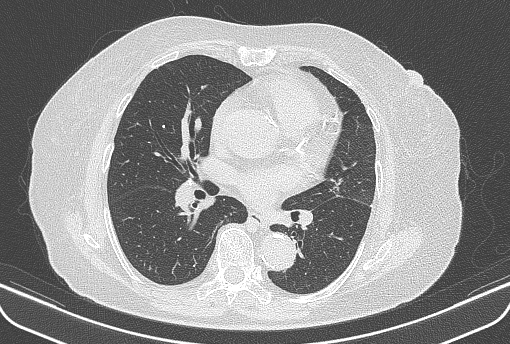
CT of the chest, axial image through the mid lungs, lung window.
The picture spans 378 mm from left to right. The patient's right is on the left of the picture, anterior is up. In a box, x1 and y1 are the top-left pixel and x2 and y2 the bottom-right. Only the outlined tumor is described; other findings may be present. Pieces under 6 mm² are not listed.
The outlined tumor is cut in two separate parts on this slice. The tumor lies in the mid left lung, surrounded by aerated lung. Part 1 measures about 7 by 6 mm. Part 2 measures about 4 by 4 mm. The tumor is larger on the slices above. Part 1. Its bounding box is x1=329 y1=186 x2=337 y2=192. Part 2. It lies within x1=337 y1=180 x2=342 y2=185.